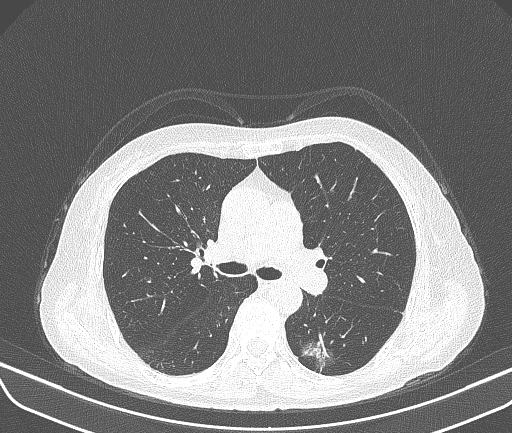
CT of the chest, axial image, lung window settings.
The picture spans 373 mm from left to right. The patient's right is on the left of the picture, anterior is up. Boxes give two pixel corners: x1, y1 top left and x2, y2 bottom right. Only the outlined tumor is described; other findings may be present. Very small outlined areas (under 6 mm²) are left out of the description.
- Findings: Nodule in the mid left lung, posteriorly, about 24 by 20 mm in this plane.
- Position: x1=300 y1=340 x2=331 y2=366.
- Impression: Suspicious for primary lung cancer.